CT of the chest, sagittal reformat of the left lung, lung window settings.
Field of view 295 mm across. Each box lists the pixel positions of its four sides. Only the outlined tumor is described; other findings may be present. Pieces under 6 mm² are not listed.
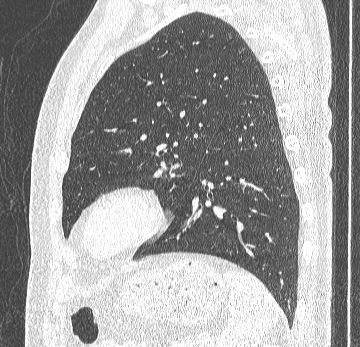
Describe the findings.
There is a nodule within the mid left lung, with aerated lung around it, toward the front, measuring about 1.4 x 1.0 cm on this plane. Primary lung cancer should be considered.
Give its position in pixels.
It lies within left=118, top=144, right=133, bottom=156.